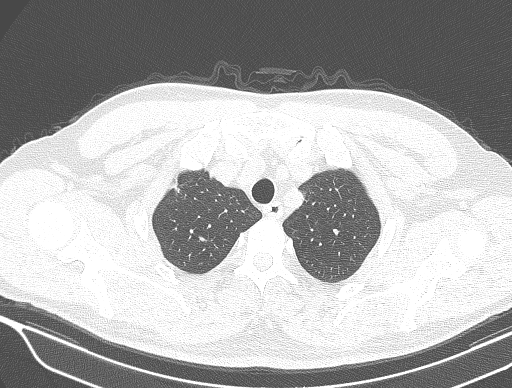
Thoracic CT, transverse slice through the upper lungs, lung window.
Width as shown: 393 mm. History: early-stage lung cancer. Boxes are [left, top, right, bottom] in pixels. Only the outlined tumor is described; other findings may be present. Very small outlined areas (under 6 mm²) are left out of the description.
FINDINGS: A nodule is seen in the upper right lung, surrounded by aerated lung, toward the front; it measures about 14 by 7 mm here. It lies within [175, 183, 184, 199].
Summary: This is the known early-stage lung cancer.